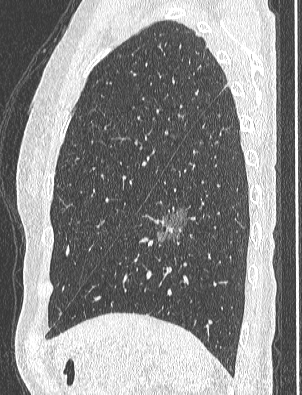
Chest CT, sagittal reformat through the left lung, lung window (level -600, width 1500 HU).
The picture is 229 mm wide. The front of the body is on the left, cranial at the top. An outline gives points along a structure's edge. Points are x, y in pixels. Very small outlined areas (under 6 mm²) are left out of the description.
On this image: Nodule in the left lung, surrounded by aerated lung, about 32 x 21 mm in this plane. Outline: 174,208 181,209 183,208 186,212 185,224 180,227 183,233 179,240 170,240 168,244 165,240 164,242 159,242 158,240 159,230 165,229 164,227 165,221 163,219 163,216 172,215 174,213.
IMPRESSION: Suspicious for primary lung cancer.